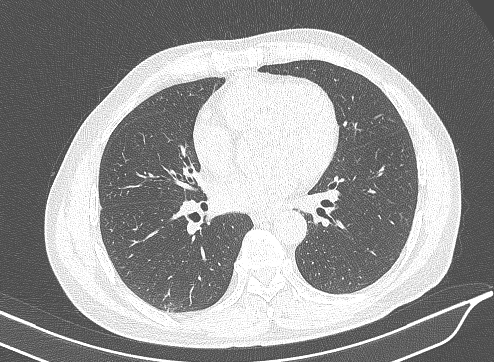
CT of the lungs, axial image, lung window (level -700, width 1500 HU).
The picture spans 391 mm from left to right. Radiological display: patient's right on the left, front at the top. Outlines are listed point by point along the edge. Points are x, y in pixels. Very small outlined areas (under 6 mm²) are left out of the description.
On this image: A nodule is seen within the right lung, toward the back; it measures about 4 x 3 mm here. The tumor is larger on the slices above. Its outline runs through 170,308 172,308 172,311 170,311.